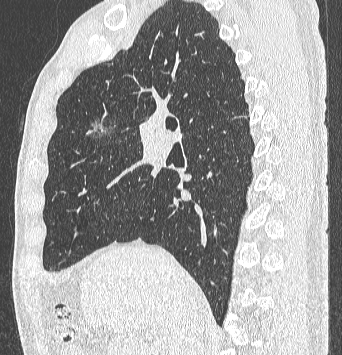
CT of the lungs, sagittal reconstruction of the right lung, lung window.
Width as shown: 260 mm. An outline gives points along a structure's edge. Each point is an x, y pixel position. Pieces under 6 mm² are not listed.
FINDINGS: There is a nodule within the mid right lung, anteriorly, measuring about 25 x 19 mm on this plane. Its edge follows (98, 117) (101, 117) (103, 120) (107, 121) (112, 120) (113, 123) (116, 125) (117, 130) (106, 139) (102, 137) (101, 139) (98, 139) (96, 142) (94, 142) (91, 139) (91, 136) (86, 135) (85, 132) (86, 130) (92, 127) (92, 122) (94, 120) (96, 121).
Summary: Concerning for primary lung cancer.